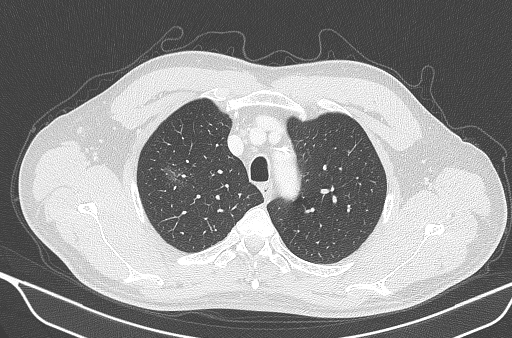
Thoracic CT, axial image through the upper lungs, lung window.
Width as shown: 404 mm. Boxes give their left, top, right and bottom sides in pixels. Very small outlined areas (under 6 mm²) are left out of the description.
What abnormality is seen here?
There is a nodule within the upper right lung, with aerated lung around it, measuring about 22 x 14 mm on this slice. Suspicious for primary lung cancer.
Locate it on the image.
Position: left=161, top=165, right=186, bottom=184.